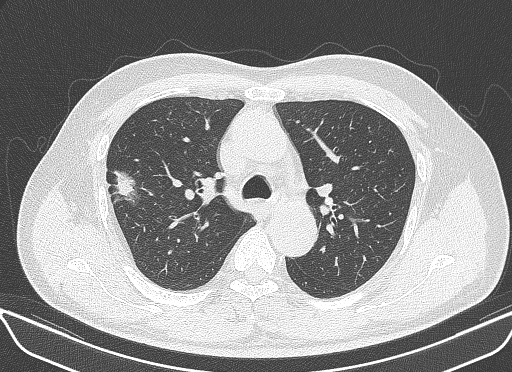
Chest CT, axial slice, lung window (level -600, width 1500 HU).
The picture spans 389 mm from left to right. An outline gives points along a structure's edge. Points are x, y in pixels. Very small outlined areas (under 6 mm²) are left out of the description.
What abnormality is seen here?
There is a mass within the right lung, with aerated lung around it, measuring about 31 by 18 mm on this slice. Suspicious for primary lung cancer.
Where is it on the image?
Its edge follows 116,170 128,173 136,181 137,185 136,190 138,192 137,199 138,203 136,205 134,205 129,201 126,201 122,194 120,196 117,194 118,190 115,187 116,181 118,178 115,175.